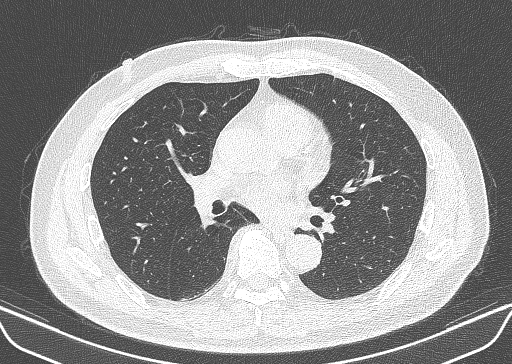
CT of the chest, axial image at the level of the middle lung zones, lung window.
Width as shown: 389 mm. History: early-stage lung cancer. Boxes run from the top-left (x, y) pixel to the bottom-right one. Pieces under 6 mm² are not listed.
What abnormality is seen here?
Nodule in the mid left lung, surrounded by aerated lung, about 12 by 9 mm in this plane. The tumor is larger on the slices above.
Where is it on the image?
Location on the image: (380, 191) to (394, 202).